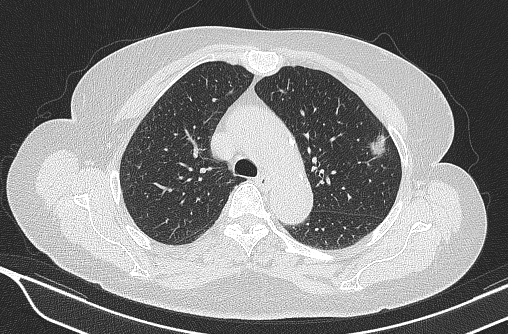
CT of the chest, axial slice, lung window.
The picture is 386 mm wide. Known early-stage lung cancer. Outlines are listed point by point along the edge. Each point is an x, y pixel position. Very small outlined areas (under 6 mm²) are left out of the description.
Findings: There is a nodule in the left lung, surrounded by aerated lung, measuring about 18 x 15 mm on this slice. Its edge follows 380,135 383,135 385,137 384,141 386,144 387,150 380,157 378,157 376,154 372,153 372,151 369,148 369,143 376,140 377,137.
Summary: This is the known early-stage lung cancer.